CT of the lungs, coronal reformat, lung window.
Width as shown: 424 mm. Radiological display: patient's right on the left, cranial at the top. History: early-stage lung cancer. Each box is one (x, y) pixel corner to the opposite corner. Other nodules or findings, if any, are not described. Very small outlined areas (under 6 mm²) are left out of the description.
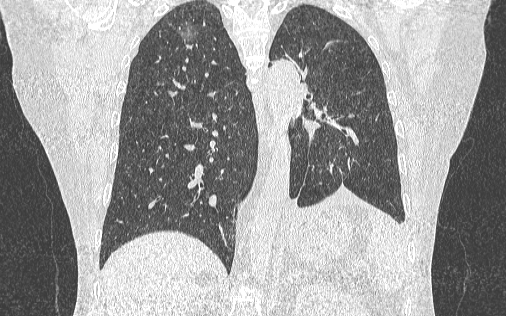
Findings: This plane shows a nodule in the upper right lung, surrounded by aerated lung, about 22 by 19 mm. Location on the image: (176, 19) to (198, 43).
Summary: In keeping with the known early-stage lung cancer.